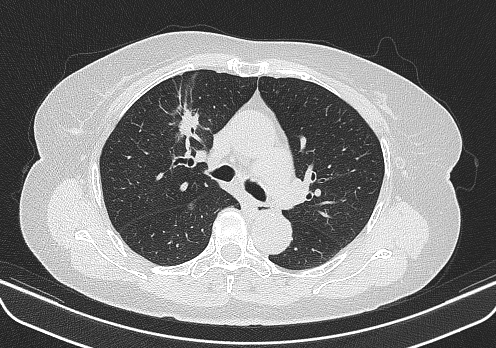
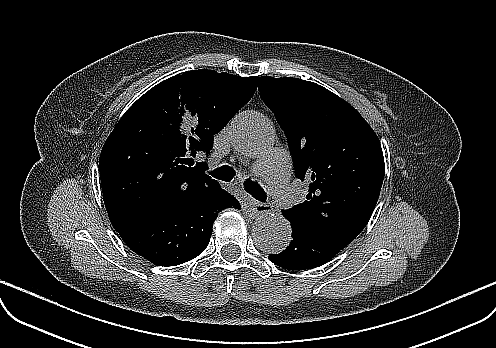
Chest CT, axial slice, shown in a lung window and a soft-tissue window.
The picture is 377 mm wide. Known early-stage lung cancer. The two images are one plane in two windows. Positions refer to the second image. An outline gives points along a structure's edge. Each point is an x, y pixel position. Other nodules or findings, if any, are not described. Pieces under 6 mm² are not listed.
Description: There is a solid nodule within the mid right lung, toward the front, measuring about 22 x 19 mm on this slice. Outline: 187,108 198,113 198,118 196,120 198,122 197,128 198,130 193,135 182,135 179,132 175,123 177,120 176,118 178,114 182,110 185,110.
Impression: This is the known early-stage lung cancer.